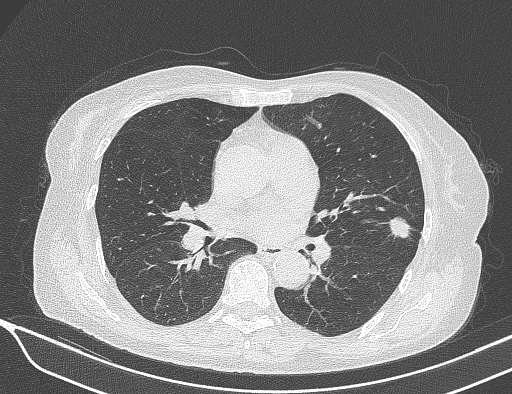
Thoracic CT, axial slice through the mid lungs, lung window.
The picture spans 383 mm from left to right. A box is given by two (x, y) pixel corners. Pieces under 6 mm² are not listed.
- Findings: Solid nodule in the mid left lung, surrounded by aerated lung, about 18 by 16 mm in this plane.
- Position: It lies within (389, 217)-(409, 237).
- Impression: Primary lung cancer should be considered.